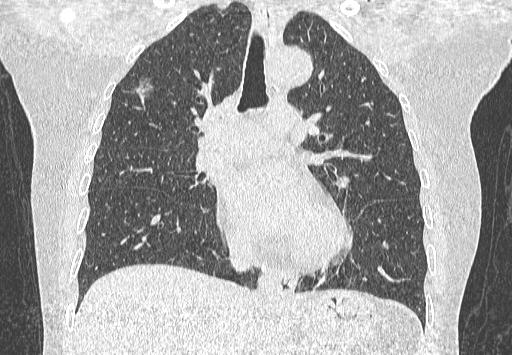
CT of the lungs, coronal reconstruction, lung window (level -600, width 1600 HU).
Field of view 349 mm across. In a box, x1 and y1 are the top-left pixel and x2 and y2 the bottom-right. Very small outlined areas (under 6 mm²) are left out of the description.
Description: There is a nodule in the upper right lung, surrounded by aerated lung, measuring about 15 x 12 mm on this plane. It lies within x1=136 y1=78 x2=154 y2=97.
Conclusion: Concerning for primary lung cancer.